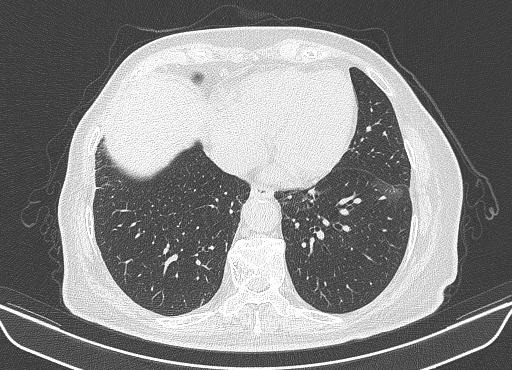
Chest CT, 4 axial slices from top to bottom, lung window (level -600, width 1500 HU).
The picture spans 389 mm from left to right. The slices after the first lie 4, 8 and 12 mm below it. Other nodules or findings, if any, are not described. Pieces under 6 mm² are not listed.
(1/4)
A nodule is seen in the lower left lung, surrounded by aerated lung; it measures about 21 by 17 mm here.
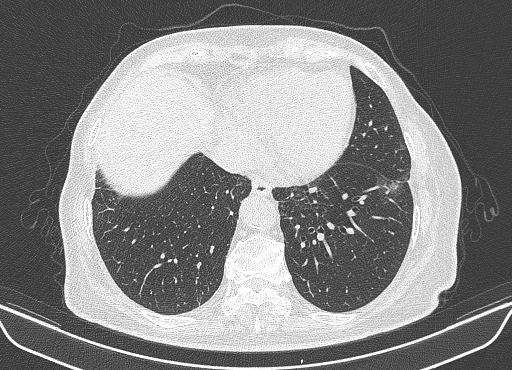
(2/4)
The nodule measures about 24 x 20 mm here.
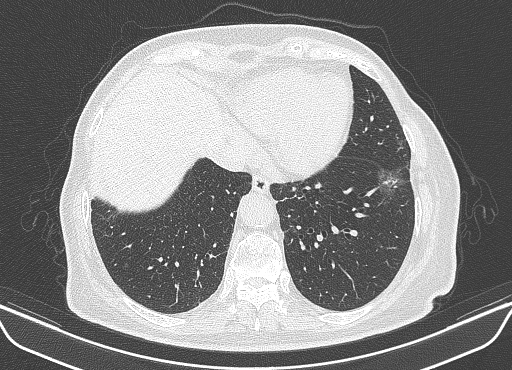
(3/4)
The nodule measures about 27 by 22 mm here.
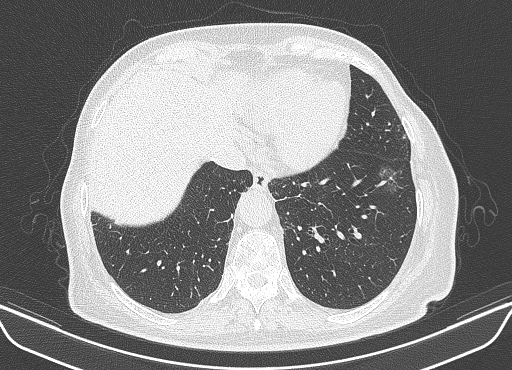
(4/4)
The nodule measures about 23 x 17 mm here.
Conclusion: Nodule measuring 2.7 x 2.2 cm on its widest slice and 22 mm from top to bottom, volume about 4.6 mL. Primary lung cancer should be considered.